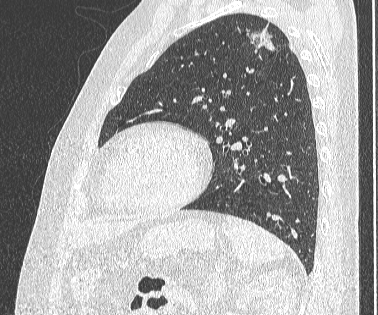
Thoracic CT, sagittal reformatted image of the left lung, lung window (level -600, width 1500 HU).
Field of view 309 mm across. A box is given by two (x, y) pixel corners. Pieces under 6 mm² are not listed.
{"findings": "Nodule in the upper left lung, surrounded by aerated lung, posteriorly, about 2.5 x 2.3 cm in this plane.", "position": "It lies within (249, 26)-(276, 50).", "impression": "Primary lung cancer should be considered."}